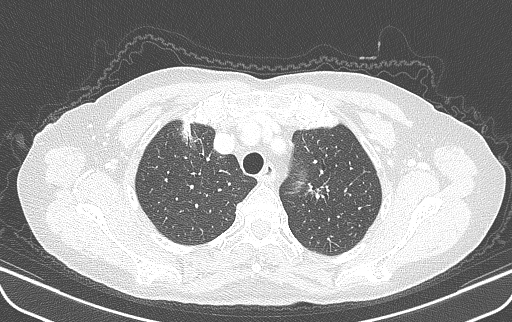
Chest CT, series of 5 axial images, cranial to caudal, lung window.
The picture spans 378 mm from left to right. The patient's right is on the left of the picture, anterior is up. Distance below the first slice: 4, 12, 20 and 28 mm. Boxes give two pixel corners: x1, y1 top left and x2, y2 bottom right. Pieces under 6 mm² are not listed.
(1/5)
There is a lesion within the upper right lung, toward the front, measuring about 14 x 9 mm on this slice. The tumor is larger on the slices below. Location on the image: x1=180 y1=121 x2=191 y2=139.
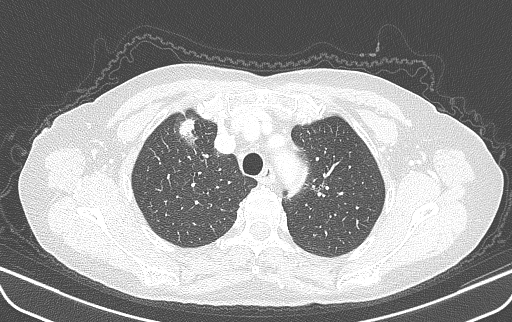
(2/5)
Lesion in the upper right lung, surrounded by aerated lung, anteriorly, about 18 x 12 mm in this plane. This slice lies near the upper end of the tumor.
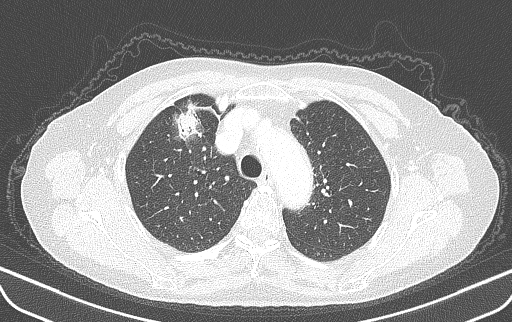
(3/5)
It measures about 29 by 24 mm on this slice.
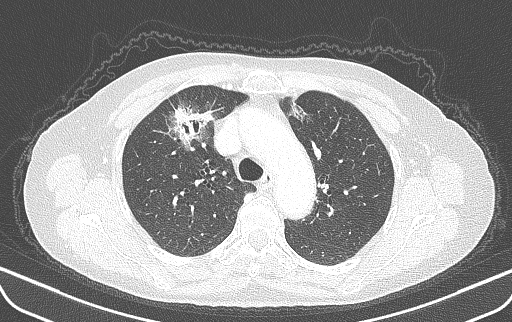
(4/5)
It measures about 35 by 33 mm on this slice.
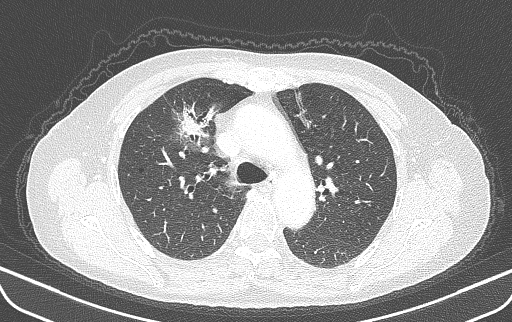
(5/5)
There is a lesion in the right lung, surrounded by aerated lung, toward the front, measuring about 3.0 x 2.7 cm on this slice.
Conclusion: The mass measures 35 x 33 mm at its widest and spans 37 mm craniocaudally. Concerning for primary lung cancer.